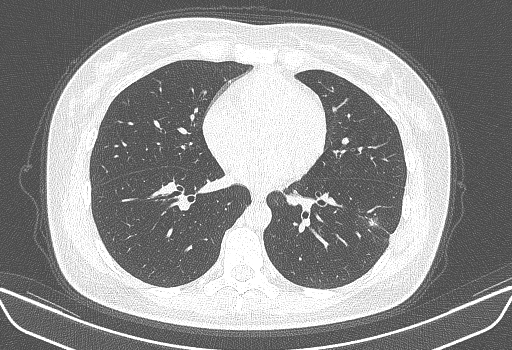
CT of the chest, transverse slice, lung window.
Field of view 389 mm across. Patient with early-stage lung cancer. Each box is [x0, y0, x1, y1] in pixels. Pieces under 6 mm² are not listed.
Description: A nodule is seen in the left lung, surrounded by aerated lung, toward the back; it measures about 11 x 6 mm here. The tumor is larger on the slices below. Its bounding box is [363, 218, 375, 226].